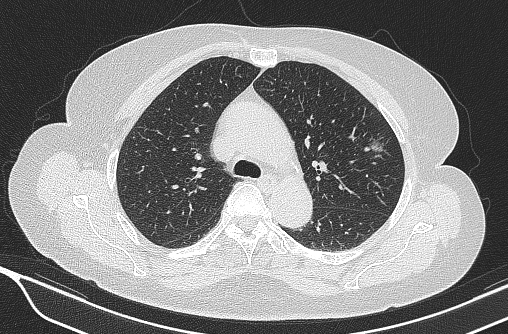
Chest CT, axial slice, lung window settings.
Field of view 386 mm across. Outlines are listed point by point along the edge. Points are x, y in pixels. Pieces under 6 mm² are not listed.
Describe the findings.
A nodule is seen in the left lung, surrounded by aerated lung; it measures about 1.3 x 1.2 cm here. Suspicious for primary lung cancer.
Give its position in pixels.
Its outline runs through 376,140 378,140 377,144 378,145 384,144 383,147 386,148 384,152 380,151 379,155 377,155 376,152 370,149 370,146 375,143.